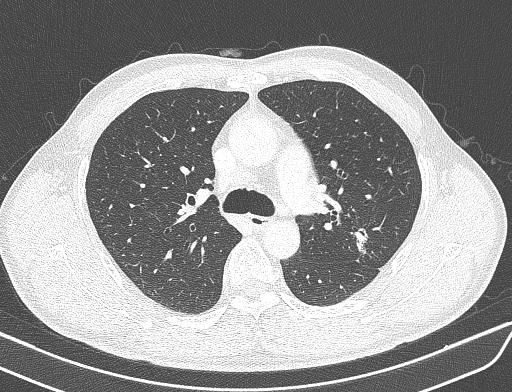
Chest CT, transverse slice, lung window (level -650, width 1500 HU).
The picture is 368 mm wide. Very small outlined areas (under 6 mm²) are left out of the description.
A nodule is seen within the left lung, with aerated lung around it; it measures about 2.0 x 1.3 cm here. Suspicious for primary lung cancer.